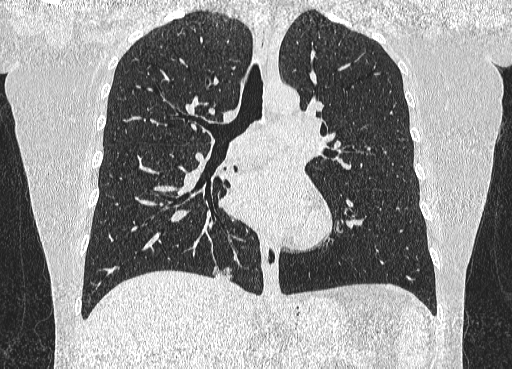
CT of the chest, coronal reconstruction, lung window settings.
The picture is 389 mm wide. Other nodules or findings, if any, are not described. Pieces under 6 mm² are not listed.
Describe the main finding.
A nodule is seen in the lower right lung; it measures about 18 by 15 mm here. Concerning for primary lung cancer.